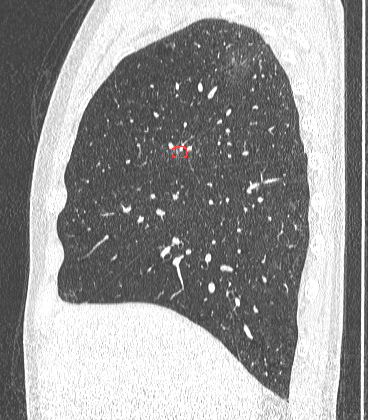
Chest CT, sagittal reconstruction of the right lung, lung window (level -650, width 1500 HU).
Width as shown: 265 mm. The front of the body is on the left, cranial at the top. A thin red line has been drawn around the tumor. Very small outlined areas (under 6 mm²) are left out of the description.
This plane shows a nodule in the mid right lung, surrounded by aerated lung, about 11 x 9 mm. Only the margin of the tumor lies in this plane.